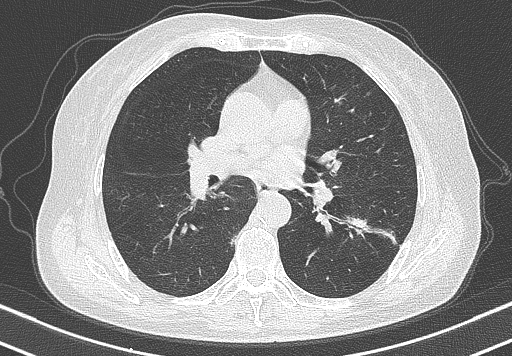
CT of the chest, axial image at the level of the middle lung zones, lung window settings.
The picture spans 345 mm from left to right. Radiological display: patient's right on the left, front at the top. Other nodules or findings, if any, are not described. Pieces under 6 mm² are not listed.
This slice shows a solid nodule within the mid left lung, with aerated lung around it, toward the back, about 1.8 x 1.7 cm. Suspicious for primary lung cancer.